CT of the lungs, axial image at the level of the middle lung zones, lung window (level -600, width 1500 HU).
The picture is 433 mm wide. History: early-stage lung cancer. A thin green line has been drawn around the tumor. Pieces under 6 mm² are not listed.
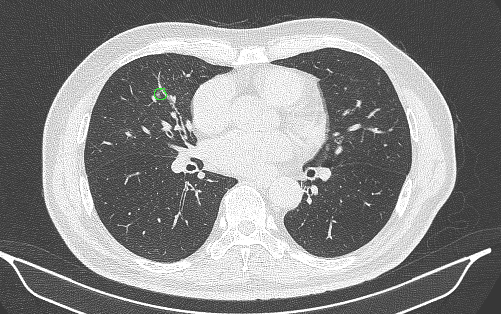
Description: Nodule within the mid right lung, with aerated lung around it, anteriorly, about 10 by 10 mm in this plane.
Conclusion: In keeping with the known early-stage lung cancer.